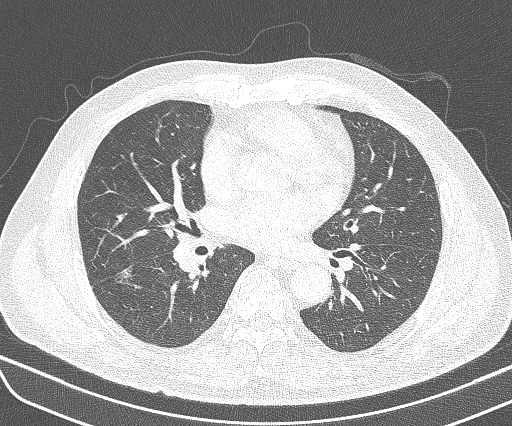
CT of the chest, axial slice, lung window settings.
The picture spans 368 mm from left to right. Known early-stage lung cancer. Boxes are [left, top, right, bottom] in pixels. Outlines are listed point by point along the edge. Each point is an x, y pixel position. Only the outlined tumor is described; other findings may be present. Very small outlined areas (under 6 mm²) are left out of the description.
{"findings": "The outlined tumor is cut in three separate parts on this slice. The tumor lies within the mid right lung, with aerated lung around it. Part 1 measures about 5 x 4 mm. Part 2 measures about 5 by 4 mm. Part 3 measures about 4 by 4 mm. This slice lies near the upper end of the tumor.", "position": "Part 1. It lies within [125, 271, 131, 276]. Part 2. Outline: 118,274 123,274 123,277 118,277. Part 3. Outline: 117,279 120,279 120,282 117,282."}